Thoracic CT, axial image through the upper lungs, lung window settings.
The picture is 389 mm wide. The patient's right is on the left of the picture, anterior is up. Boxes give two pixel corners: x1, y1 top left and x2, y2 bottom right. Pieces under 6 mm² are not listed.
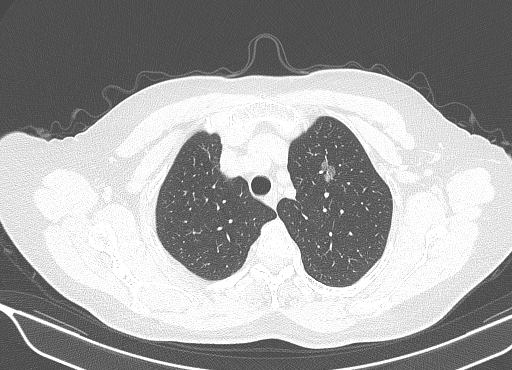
- Findings: There is a nodule in the upper left lung, surrounded by aerated lung, measuring about 1.9 x 1.3 cm on this slice.
- Position: It lies within x1=319 y1=161 x2=335 y2=183.
- Impression: Primary lung cancer should be considered.